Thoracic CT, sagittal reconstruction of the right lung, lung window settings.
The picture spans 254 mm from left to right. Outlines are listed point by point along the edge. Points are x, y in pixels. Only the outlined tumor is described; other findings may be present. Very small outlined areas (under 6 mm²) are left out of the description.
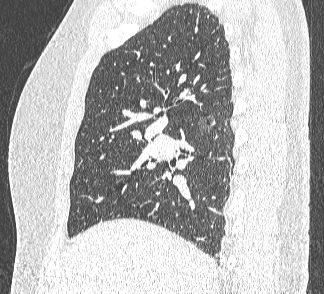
Description: A nodule is seen in the mid right lung, surrounded by aerated lung, posteriorly; it measures about 1.7 x 1.4 cm here. Its outline runs through 210,112 215,117 215,125 211,125 209,131 200,129 198,127 197,121 201,115 208,115.
IMPRESSION: Primary lung cancer should be considered.